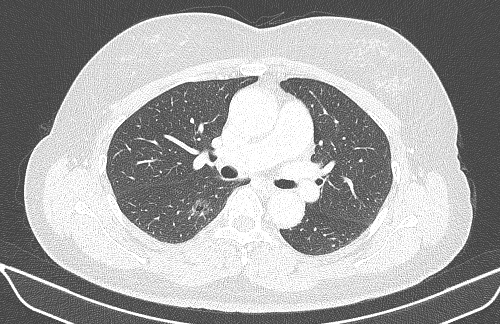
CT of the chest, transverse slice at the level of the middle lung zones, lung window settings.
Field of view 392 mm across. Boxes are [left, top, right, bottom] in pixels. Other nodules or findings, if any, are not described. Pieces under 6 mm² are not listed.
On this image: Nodule within the mid right lung, toward the back, about 1.8 x 1.6 cm in this plane. Location on the image: [188, 197, 209, 216].
IMPRESSION: Suspicious for primary lung cancer.